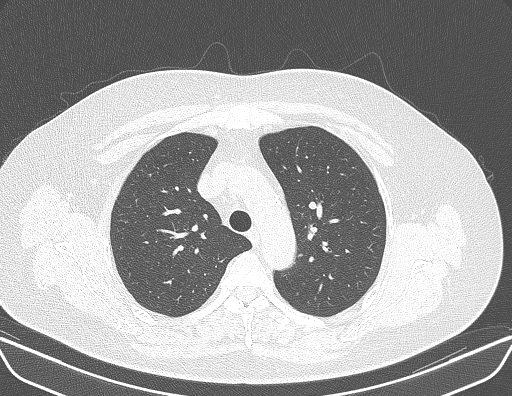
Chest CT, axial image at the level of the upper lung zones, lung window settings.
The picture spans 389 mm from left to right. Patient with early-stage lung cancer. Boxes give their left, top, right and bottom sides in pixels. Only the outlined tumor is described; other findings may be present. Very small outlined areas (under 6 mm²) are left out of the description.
Description: There is a nodule within the upper left lung, with aerated lung around it, measuring about 11 by 5 mm on this slice. This slice lies near the lower end of the tumor. It lies within left=306, top=226, right=312, bottom=240.